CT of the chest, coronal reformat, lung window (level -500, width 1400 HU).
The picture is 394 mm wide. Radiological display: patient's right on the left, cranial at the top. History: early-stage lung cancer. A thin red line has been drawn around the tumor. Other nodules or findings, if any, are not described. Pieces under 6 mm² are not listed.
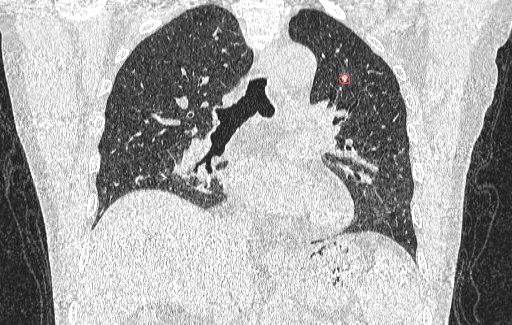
On this image: Nodule within the left lung, with aerated lung around it, about 7 by 7 mm in this plane. This plane passes near the tumor's edge.